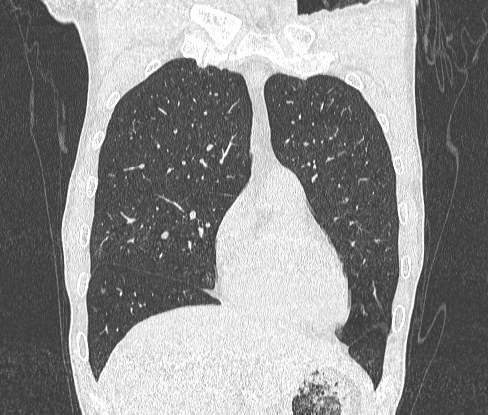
Thoracic CT, coronal reformat, lung window (level -600, width 1600 HU).
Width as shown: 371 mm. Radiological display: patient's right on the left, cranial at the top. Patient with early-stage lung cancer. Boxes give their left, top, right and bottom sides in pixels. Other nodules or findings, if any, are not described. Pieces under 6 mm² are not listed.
This plane shows a nodule in the lower right lung, surrounded by aerated lung, about 5 by 3 mm. This plane passes near the tumor's edge. It lies within left=101, top=287, right=104, bottom=293.